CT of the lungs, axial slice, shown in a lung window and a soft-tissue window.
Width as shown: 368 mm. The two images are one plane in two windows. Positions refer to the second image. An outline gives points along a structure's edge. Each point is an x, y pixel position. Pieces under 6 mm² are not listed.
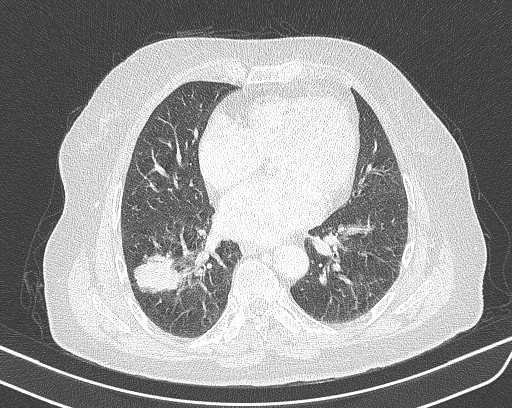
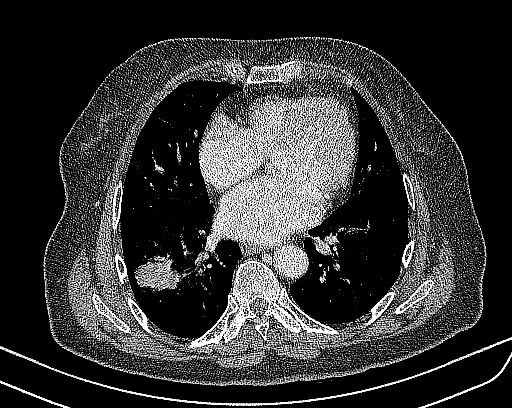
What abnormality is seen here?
Solid mass within the right lung, with aerated lung around it, toward the back, about 35 x 32 mm in this plane. Suspicious for primary lung cancer.
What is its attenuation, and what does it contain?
It has a median attenuation of about 60 HU.
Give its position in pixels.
Its outline runs through 166,253 168,253 173,259 173,265 181,277 180,281 177,286 169,292 166,290 160,293 154,290 148,293 144,292 138,286 136,279 137,276 134,271 135,267 144,262 148,256 163,256.